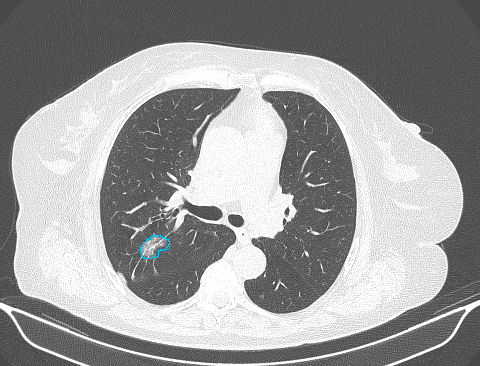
CT of the chest, transverse slice, lung window settings.
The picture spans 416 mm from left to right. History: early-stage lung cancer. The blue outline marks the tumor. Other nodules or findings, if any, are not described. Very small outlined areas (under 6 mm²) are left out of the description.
A nodule is seen in the right lung, surrounded by aerated lung; it measures about 26 by 17 mm here. This is the known early-stage lung cancer.